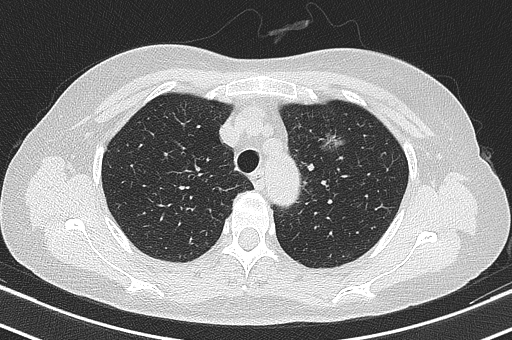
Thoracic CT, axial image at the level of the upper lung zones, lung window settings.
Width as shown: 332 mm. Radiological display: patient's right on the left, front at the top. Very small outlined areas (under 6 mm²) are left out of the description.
- Findings: Nodule within the upper left lung, with aerated lung around it, anteriorly, about 20 x 14 mm in this plane.
- Impression: Concerning for primary lung cancer.